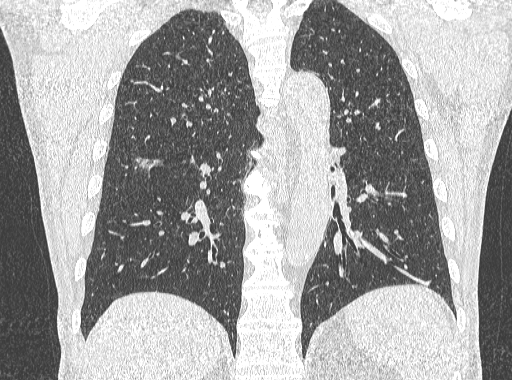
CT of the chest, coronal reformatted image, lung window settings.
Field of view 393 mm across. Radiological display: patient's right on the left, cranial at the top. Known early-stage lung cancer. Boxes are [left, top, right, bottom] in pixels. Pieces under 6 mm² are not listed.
FINDINGS: This plane shows a nodule in the mid right lung, surrounded by aerated lung, about 25 x 17 mm. Its bounding box is [135, 156, 166, 176].
Impression: In keeping with the known early-stage lung cancer.